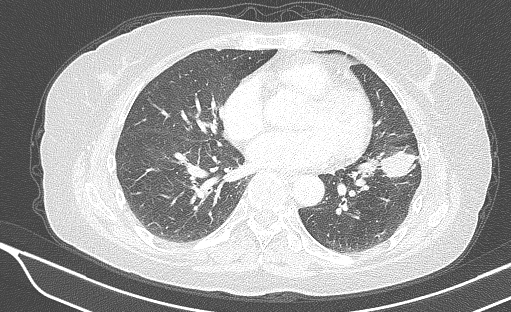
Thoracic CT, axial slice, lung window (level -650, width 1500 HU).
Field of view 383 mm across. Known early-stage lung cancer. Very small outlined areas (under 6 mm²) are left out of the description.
Solid lesion in the lower left lung, surrounded by aerated lung, about 29 x 21 mm in this plane. This is the known early-stage lung cancer.